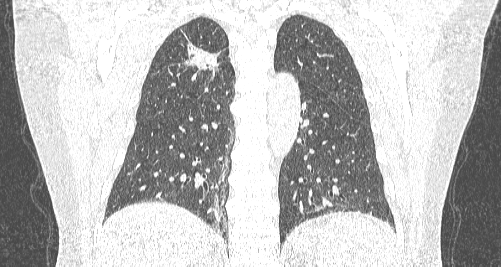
CT of the lungs, coronal reformat, lung window settings.
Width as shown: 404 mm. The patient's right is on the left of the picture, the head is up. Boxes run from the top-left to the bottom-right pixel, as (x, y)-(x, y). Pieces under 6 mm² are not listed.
{"findings": "Solid mass within the upper right lung, about 38 x 23 mm in this plane.", "position": "(185, 42)-(225, 75).", "impression": "Concerning for primary lung cancer."}